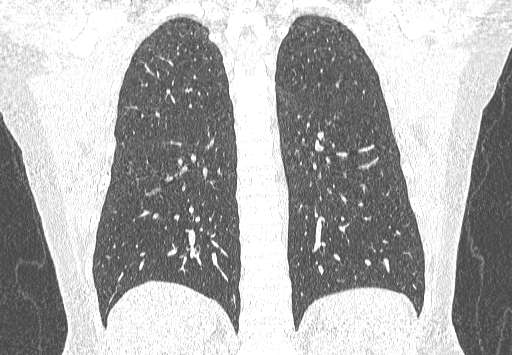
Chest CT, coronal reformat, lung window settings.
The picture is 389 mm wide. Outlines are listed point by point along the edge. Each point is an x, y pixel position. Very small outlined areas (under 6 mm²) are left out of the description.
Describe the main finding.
Nodule in the upper right lung, surrounded by aerated lung, about 8 by 6 mm in this plane. This plane passes near the tumor's edge.
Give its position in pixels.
Its outline runs through 164,55 167,58 169,57 169,63 164,63 163,61.